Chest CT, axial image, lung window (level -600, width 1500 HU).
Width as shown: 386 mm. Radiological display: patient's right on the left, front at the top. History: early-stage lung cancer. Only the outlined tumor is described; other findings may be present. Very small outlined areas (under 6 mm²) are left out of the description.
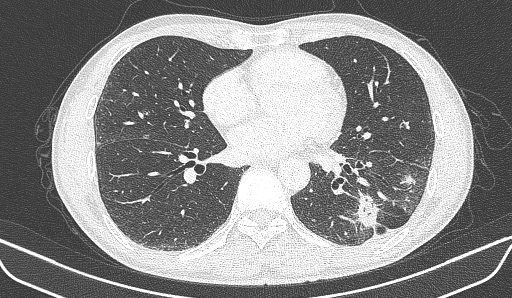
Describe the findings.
There is a lesion in the left lung, surrounded by aerated lung, posteriorly, measuring about 28 x 19 mm on this slice. This is the known early-stage lung cancer.